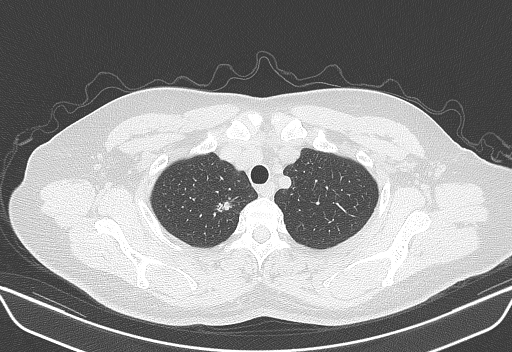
CT of the lungs, axial slice through the upper lungs, lung window (level -600, width 1500 HU).
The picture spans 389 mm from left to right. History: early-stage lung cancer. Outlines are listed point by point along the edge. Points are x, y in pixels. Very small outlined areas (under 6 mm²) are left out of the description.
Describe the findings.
There is a solid nodule within the upper right lung, measuring about 1.3 x 1.0 cm on this slice. In keeping with the known early-stage lung cancer.
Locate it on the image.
Its edge follows 220,202 233,203 233,205 228,211 221,212 218,210 217,207 217,204 219,204.